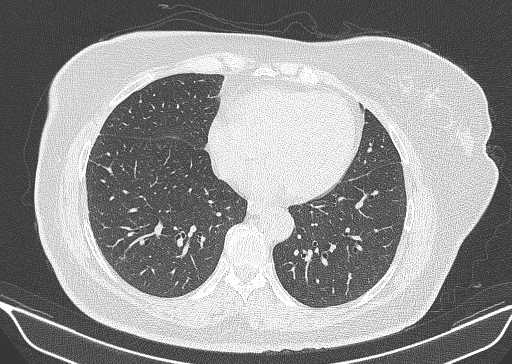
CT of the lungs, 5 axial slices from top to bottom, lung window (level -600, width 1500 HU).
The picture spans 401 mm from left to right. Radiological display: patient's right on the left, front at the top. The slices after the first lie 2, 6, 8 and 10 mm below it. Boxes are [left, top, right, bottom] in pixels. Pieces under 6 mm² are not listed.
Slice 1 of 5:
This slice shows a nodule in the lower right lung, surrounded by aerated lung, toward the back, about 8 by 6 mm. Location on the image: [119, 254, 128, 261].
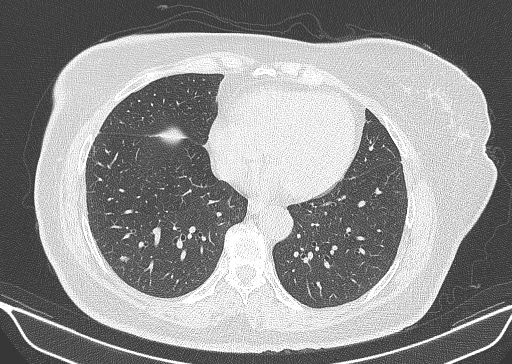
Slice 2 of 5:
The nodule measures about 10 x 6 mm here. It lies within [118, 254, 129, 262].
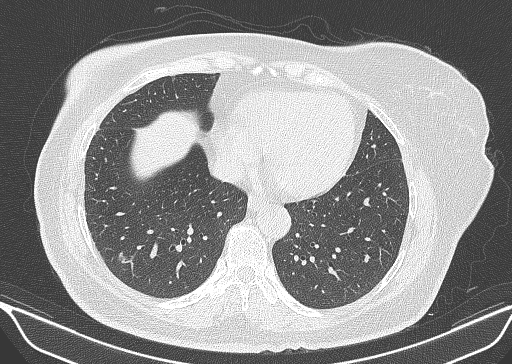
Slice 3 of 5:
The nodule measures about 13 x 10 mm here. Location on the image: [116, 251, 130, 264].
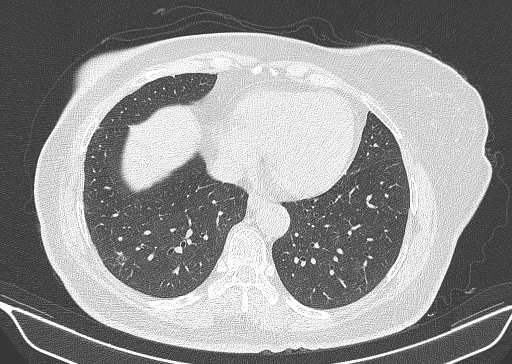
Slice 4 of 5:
At this level it is about 1.3 x 1.0 cm. It lies within [115, 251, 129, 264].
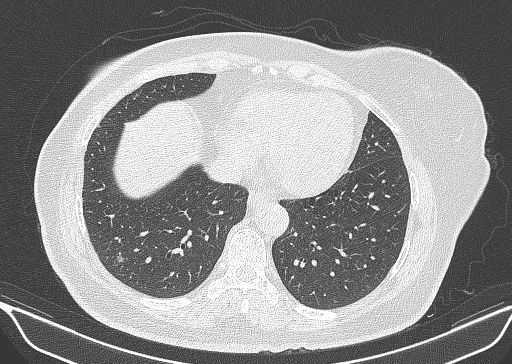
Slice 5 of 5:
The nodule measures about 11 x 9 mm here. Location on the image: [116, 252, 128, 263].
IMPRESSION: The nodule measures 13 x 10 mm at its widest and spans 16 mm craniocaudally. Primary lung cancer should be considered.